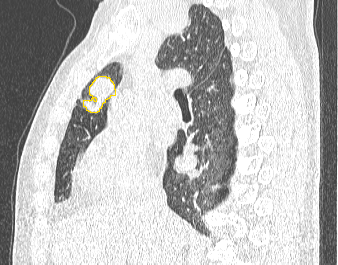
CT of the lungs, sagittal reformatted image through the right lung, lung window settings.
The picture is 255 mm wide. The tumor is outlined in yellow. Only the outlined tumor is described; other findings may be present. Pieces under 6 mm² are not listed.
On this image: This plane shows a lesion within the mid right lung, anteriorly, about 29 x 19 mm.
Summary: Suspicious for primary lung cancer.